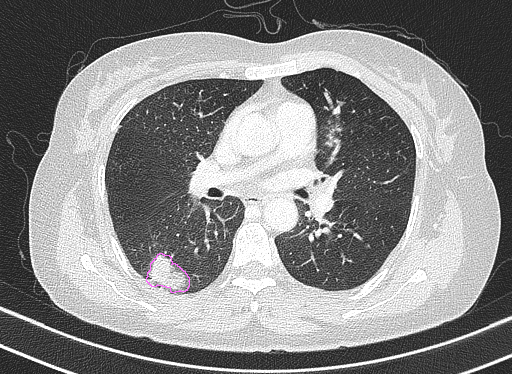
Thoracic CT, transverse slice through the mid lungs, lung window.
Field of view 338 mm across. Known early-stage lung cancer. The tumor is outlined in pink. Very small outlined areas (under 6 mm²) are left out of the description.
FINDINGS: There is a solid nodule within the mid right lung, toward the back, measuring about 30 x 23 mm on this slice.
Impression: In keeping with the known early-stage lung cancer.